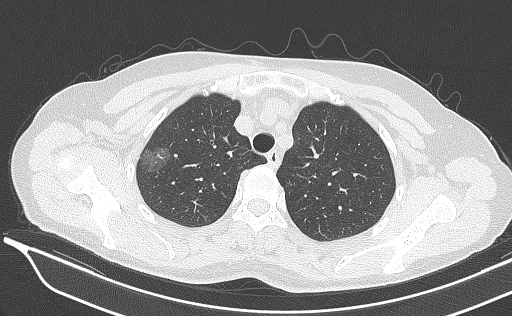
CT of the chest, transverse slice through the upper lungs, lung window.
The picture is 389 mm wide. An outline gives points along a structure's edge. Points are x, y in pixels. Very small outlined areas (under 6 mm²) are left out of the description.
This slice shows a nodule within the upper right lung, with aerated lung around it, about 24 by 20 mm. Its outline runs through 157,147 161,149 166,148 167,153 170,155 171,158 164,169 159,168 156,171 154,170 152,173 146,172 142,164 142,158 148,149 151,151 154,151. Primary lung cancer should be considered.